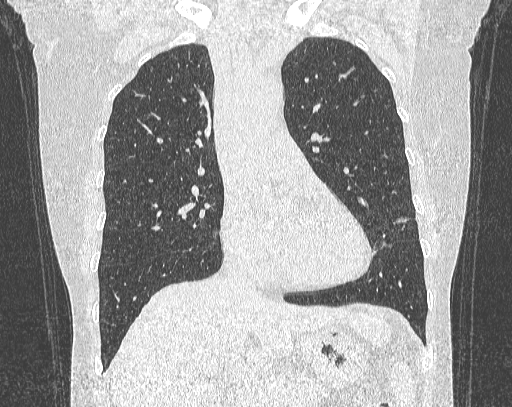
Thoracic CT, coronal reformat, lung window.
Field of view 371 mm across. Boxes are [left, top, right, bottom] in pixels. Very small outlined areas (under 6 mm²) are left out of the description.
- Findings: There is a nodule in the left lung, surrounded by aerated lung, measuring about 10 by 10 mm on this plane. Only the margin of the tumor lies in this plane.
- Position: [396, 215, 408, 228].